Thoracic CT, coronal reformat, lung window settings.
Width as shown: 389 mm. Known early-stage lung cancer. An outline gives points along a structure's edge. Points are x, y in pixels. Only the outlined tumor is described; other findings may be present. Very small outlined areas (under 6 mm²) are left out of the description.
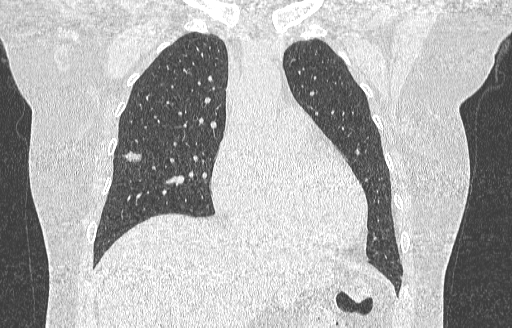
A solid nodule is seen within the mid right lung, with aerated lung around it; it measures about 1.4 x 1.1 cm here. Outline: (132, 150) (136, 154) (140, 155) (138, 164) (130, 164) (129, 161) (125, 160) (123, 157) (124, 153) (130, 153). This is the known early-stage lung cancer.